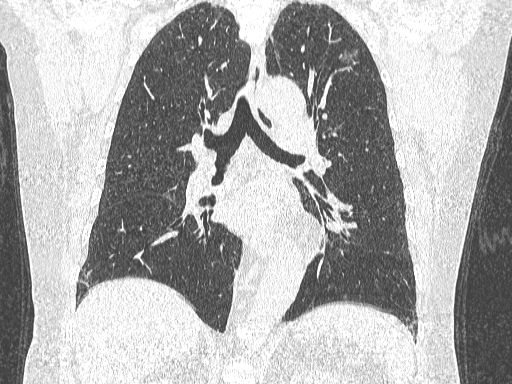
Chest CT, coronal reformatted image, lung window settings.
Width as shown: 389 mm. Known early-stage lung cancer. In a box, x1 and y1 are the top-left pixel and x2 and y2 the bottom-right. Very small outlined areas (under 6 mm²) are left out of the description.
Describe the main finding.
A nodule is seen in the upper left lung, surrounded by aerated lung; it measures about 19 by 14 mm here. This is the known early-stage lung cancer.
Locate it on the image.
It lies within x1=340 y1=46 x2=358 y2=63.